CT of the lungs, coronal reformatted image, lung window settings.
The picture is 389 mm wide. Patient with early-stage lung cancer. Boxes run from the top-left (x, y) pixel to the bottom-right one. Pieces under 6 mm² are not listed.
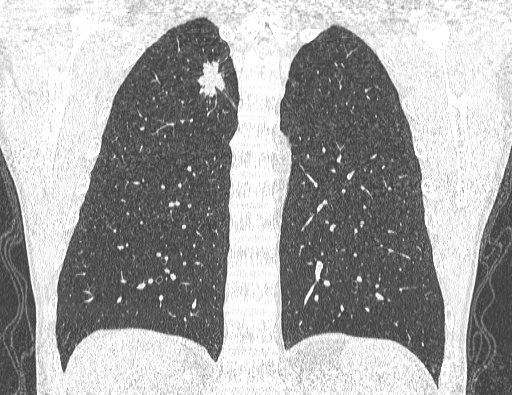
- Findings: Solid nodule within the upper right lung, about 29 x 21 mm in this plane.
- Position: Its bounding box is (199, 61) to (225, 98).
- Impression: In keeping with the known early-stage lung cancer.